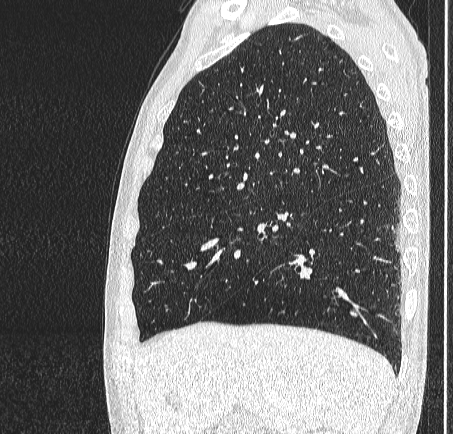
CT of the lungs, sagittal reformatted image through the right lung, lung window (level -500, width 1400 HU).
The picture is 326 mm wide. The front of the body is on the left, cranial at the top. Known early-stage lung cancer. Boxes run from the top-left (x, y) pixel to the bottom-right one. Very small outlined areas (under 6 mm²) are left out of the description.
This plane shows a nodule within the right lung, with aerated lung around it, posteriorly, about 5 by 4 mm. Only the margin of the tumor lies in this plane. It lies within (390, 225) to (394, 230).